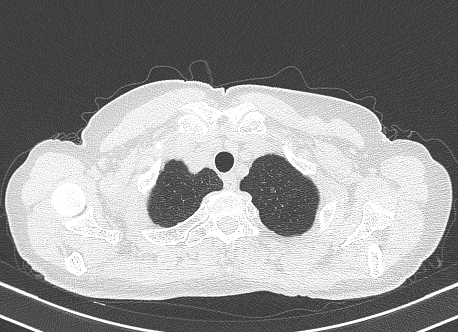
CT of the lungs, transverse slice, lung window settings.
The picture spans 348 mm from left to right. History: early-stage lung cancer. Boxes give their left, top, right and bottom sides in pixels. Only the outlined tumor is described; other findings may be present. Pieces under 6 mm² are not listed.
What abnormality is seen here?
This slice shows a lesion within the upper left lung, about 2.4 x 1.8 cm. In keeping with the known early-stage lung cancer.
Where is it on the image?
Position: left=260, top=185, right=289, bottom=208.